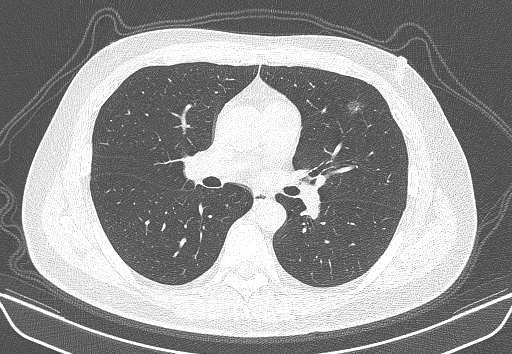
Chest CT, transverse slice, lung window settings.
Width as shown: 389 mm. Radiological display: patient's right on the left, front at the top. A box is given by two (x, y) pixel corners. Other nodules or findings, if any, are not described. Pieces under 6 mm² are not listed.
On this image: This slice shows a nodule in the mid left lung, surrounded by aerated lung, anteriorly, about 1.4 x 1.3 cm. Position: (346, 100)-(362, 116).
Summary: Concerning for primary lung cancer.